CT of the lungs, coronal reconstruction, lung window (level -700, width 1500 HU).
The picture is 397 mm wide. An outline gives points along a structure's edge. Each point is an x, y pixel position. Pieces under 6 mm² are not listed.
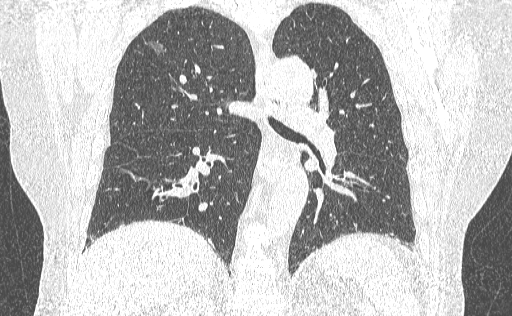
A ground-glass nodule is seen within the upper right lung, with aerated lung around it; it measures about 1.6 x 1.1 cm here. Its edge follows 147,40 161,41 162,45 161,54 156,54 151,48 149,48 149,46 147,45. Primary lung cancer should be considered.